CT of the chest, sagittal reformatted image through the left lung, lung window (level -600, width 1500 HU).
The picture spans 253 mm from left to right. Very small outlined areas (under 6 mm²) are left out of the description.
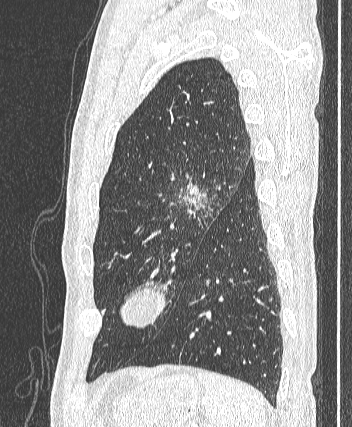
- Findings: This plane shows a lesion within the mid left lung, with aerated lung around it, about 18 by 13 mm. Only the margin of the tumor lies in this plane.